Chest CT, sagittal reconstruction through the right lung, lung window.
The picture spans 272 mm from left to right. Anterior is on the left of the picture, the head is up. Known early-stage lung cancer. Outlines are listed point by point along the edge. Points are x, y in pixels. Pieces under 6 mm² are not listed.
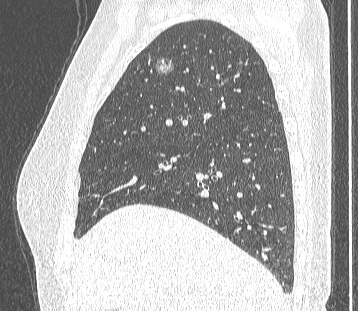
FINDINGS: A nodule is seen in the upper right lung, surrounded by aerated lung, toward the front; it measures about 16 by 14 mm here. Outline: 158,58 170,58 171,61 174,63 173,69 168,71 167,73 165,71 161,74 158,73 155,70 155,63.
Impression: In keeping with the known early-stage lung cancer.